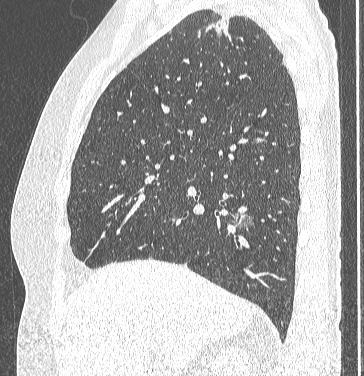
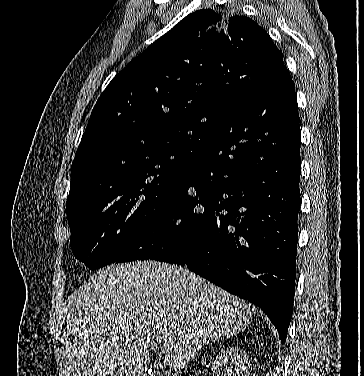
Chest CT, sagittal reformatted image of the right lung, shown in a lung window and a soft-tissue window.
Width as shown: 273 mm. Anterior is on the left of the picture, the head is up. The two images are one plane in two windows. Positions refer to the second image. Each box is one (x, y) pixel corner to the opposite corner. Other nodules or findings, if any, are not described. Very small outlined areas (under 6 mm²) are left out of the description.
On this image: This plane shows a lesion within the upper right lung, about 2.8 x 2.1 cm. Its bounding box is (205, 8) to (238, 35).
IMPRESSION: Primary lung cancer should be considered.